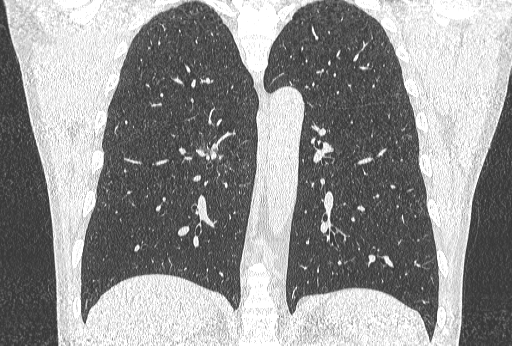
CT of the lungs, coronal reformatted image, lung window (level -600, width 1500 HU).
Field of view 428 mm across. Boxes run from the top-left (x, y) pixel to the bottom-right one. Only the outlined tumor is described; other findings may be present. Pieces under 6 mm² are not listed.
{"findings": "The outlined tumor is cut in two separate parts on this plane. The tumor lies in the mid right lung, surrounded by aerated lung. Part 1 measures about 18 x 13 mm. Part 2 measures about 4 x 4 mm. This plane passes near the tumor's edge.", "position": "Part 1. Location on the image: (205, 145) to (224, 160). Part 2. Location on the image: (216, 142) to (218, 145)."}